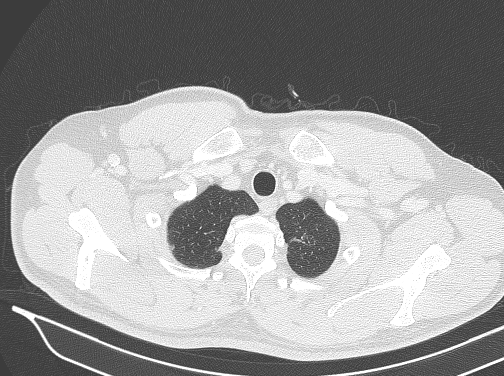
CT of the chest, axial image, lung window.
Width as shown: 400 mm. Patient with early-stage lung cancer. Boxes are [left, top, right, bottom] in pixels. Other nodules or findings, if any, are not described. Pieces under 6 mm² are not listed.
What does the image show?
This slice shows a lesion in the upper left lung, about 1.7 x 1.4 cm. This slice lies near the upper end of the tumor.
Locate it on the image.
Position: [294, 228, 313, 245].